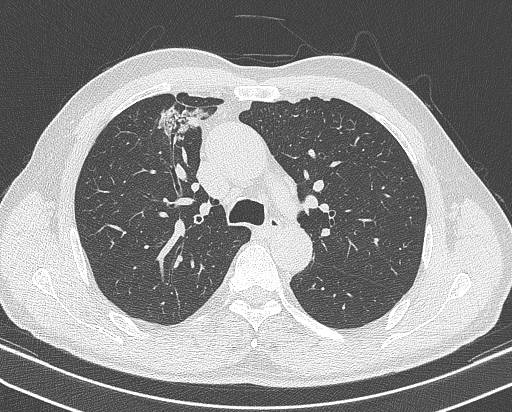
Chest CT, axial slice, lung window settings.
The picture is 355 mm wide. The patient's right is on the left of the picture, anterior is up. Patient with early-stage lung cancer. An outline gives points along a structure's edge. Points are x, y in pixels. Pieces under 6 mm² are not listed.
Findings: Mass in the right lung, surrounded by aerated lung, toward the front, about 3.1 x 2.7 cm in this plane. Its outline runs through 176,104 182,104 184,107 193,108 194,113 199,114 200,119 202,120 198,125 194,125 189,129 185,129 182,131 182,138 179,142 173,142 171,137 167,136 165,131 159,126 161,113 168,108 172,108.
Conclusion: In keeping with the known early-stage lung cancer.